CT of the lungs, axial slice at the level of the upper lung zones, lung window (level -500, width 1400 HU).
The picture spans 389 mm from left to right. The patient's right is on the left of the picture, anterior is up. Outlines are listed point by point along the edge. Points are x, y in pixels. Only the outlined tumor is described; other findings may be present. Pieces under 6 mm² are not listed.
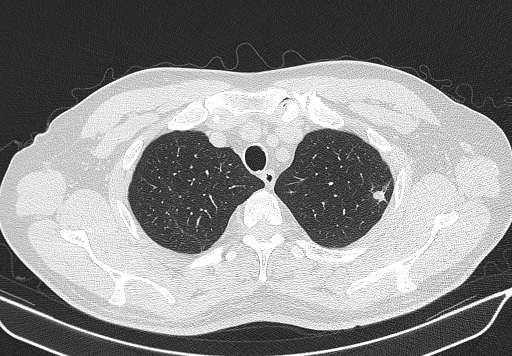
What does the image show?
This slice shows a solid nodule within the upper left lung, with aerated lung around it, about 12 by 11 mm. Suspicious for primary lung cancer.
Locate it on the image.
Outline: 379,187 385,191 384,201 378,201 373,196 374,191.